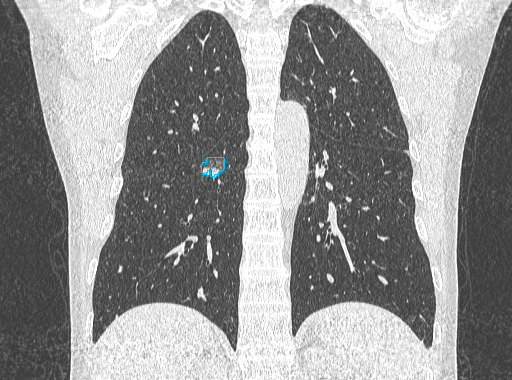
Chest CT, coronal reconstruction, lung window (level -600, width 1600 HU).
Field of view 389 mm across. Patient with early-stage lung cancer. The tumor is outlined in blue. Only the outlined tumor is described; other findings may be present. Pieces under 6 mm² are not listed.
{"findings": "This plane shows a nodule within the mid right lung, with aerated lung around it, about 19 by 14 mm.", "impression": "This is the known early-stage lung cancer."}